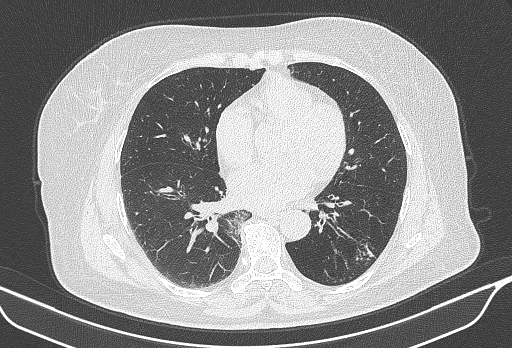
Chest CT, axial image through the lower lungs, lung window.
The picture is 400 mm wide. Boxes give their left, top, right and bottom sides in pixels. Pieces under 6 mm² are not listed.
FINDINGS: Two separate areas of tumor are outlined on this slice. The tumor lies within the lower left lung, with aerated lung around it, toward the back. Part 1 measures about 6 by 6 mm. Part 2 measures about 4 x 3 mm. The tumor is larger on the slices above. Part 1. Its bounding box is left=364, top=250, right=369, bottom=256. Part 2. Location on the image: left=363, top=243, right=366, bottom=245.